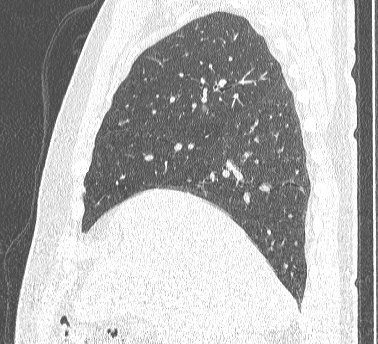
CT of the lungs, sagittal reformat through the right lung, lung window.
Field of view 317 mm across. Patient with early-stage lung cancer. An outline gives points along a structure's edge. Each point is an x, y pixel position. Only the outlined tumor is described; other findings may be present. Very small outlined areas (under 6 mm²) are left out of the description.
{"findings": "There is a nodule in the right lung, surrounded by aerated lung, measuring about 10 by 9 mm on this plane. Only the margin of the tumor lies in this plane.", "position": "Its outline runs through (204, 105) (208, 107) (209, 112) (210, 110) (212, 110) (209, 112) (209, 115) (207, 116) (204, 115) (204, 113) (202, 112)."}